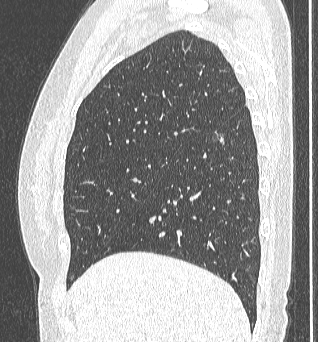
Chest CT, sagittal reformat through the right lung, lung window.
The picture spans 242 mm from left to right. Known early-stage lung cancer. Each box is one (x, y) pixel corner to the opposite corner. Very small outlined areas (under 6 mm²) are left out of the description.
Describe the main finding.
Nodule in the mid right lung, surrounded by aerated lung, posteriorly, about 13 x 12 mm in this plane. In keeping with the known early-stage lung cancer.
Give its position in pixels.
Location on the image: (213, 132) to (228, 145).